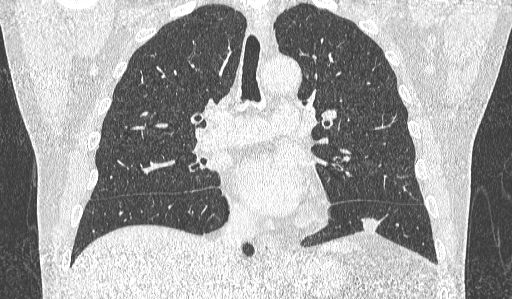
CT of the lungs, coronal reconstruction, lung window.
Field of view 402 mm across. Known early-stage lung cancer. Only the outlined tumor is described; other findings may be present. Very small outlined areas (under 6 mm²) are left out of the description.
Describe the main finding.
This plane shows a solid nodule within the lower left lung, about 1.5 x 1.4 cm. In keeping with the known early-stage lung cancer.